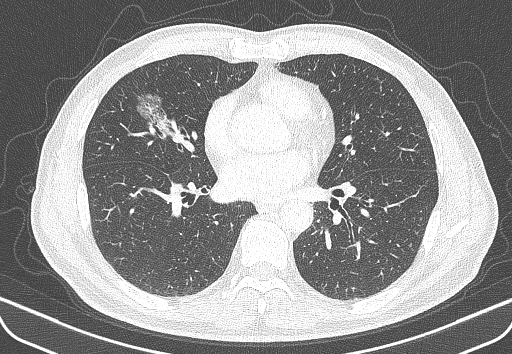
CT of the lungs, axial image, lung window.
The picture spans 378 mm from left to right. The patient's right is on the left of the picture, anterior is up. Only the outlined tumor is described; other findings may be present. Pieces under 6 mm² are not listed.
{"findings": "A mass is seen in the lower right lung, surrounded by aerated lung, anteriorly; it measures about 46 x 27 mm here.", "impression": "Suspicious for primary lung cancer."}